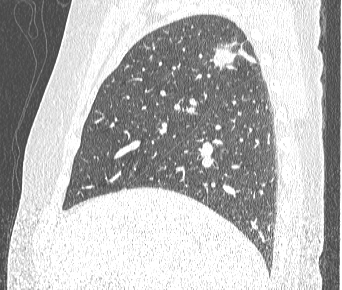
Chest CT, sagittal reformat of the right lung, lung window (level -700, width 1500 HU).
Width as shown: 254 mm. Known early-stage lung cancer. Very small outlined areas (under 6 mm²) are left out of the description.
On this image: Solid nodule within the upper right lung, with aerated lung around it, toward the back, about 21 by 15 mm in this plane.
IMPRESSION: This is the known early-stage lung cancer.